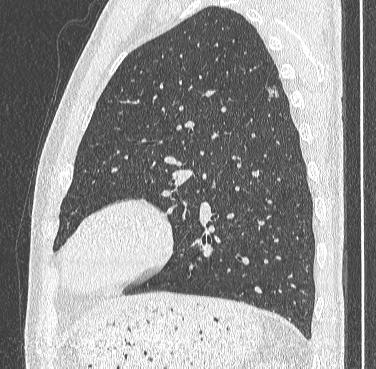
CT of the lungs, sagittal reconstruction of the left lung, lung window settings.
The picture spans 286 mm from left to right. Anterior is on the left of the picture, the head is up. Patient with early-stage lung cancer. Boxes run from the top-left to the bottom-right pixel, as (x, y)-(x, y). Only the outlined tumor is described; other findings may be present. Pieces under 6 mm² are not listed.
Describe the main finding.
There is a nodule within the upper left lung, with aerated lung around it, toward the back, measuring about 13 x 12 mm on this plane. This is the known early-stage lung cancer.
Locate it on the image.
Position: (264, 87)-(278, 102).